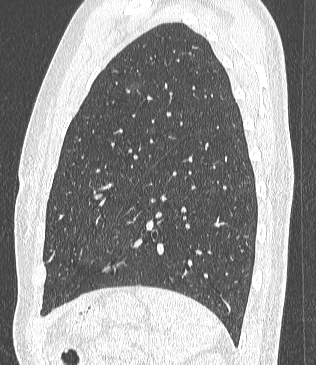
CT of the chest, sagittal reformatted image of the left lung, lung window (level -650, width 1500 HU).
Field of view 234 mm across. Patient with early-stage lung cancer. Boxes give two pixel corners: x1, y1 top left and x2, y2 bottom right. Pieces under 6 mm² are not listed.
This plane shows a nodule within the upper left lung, with aerated lung around it, about 12 x 10 mm. Location on the image: x1=126 y1=82 x2=139 y2=92. In keeping with the known early-stage lung cancer.